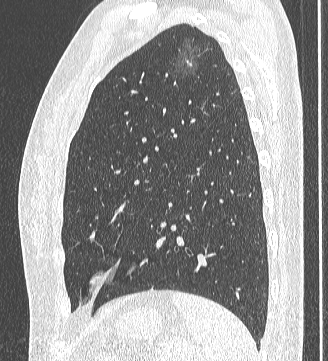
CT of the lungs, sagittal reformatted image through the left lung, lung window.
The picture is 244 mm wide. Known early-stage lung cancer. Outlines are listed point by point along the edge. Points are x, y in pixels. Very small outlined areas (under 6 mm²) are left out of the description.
{"findings": "There is a nodule within the upper left lung, with aerated lung around it, measuring about 31 x 23 mm on this plane.", "position": "Its edge follows 184,38 192,38 195,40 196,46 202,48 203,58 199,59 196,67 197,74 192,78 190,77 188,72 181,72 179,69 175,68 177,55 178,52 181,51.", "impression": "In keeping with the known early-stage lung cancer."}